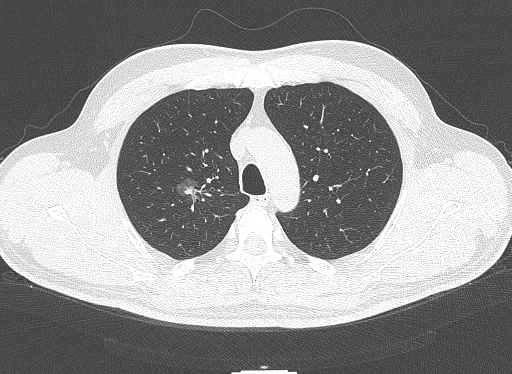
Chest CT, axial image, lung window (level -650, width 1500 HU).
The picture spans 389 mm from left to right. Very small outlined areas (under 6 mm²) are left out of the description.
A nodule is seen in the upper right lung, surrounded by aerated lung; it measures about 24 x 20 mm here. Concerning for primary lung cancer.